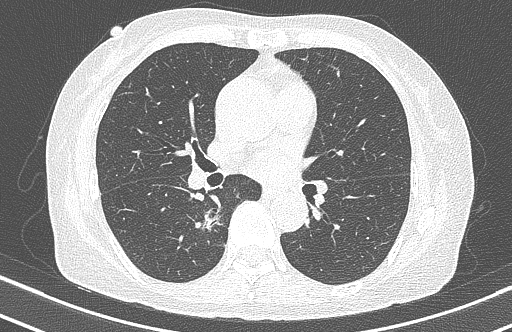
CT of the lungs, series of 6 axial images, cranial to caudal, lung window.
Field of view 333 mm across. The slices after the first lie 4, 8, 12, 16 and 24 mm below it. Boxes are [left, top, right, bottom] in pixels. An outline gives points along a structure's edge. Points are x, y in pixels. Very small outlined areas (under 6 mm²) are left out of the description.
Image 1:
A lesion is seen in the mid right lung, posteriorly; it measures about 17 x 16 mm here. It lies within [198, 208, 223, 233].
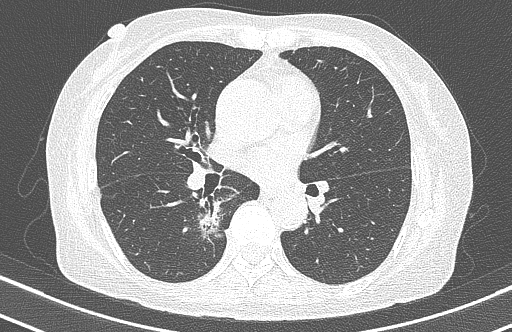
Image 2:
It measures about 2.7 x 2.1 cm on this slice. Its edge follows 214,202 217,202 220,205 218,211 222,214 223,221 217,227 219,229 218,235 203,238 199,230 197,230 191,224 185,226 185,223 190,220 190,217 192,217 194,213 197,213 198,215 204,215.
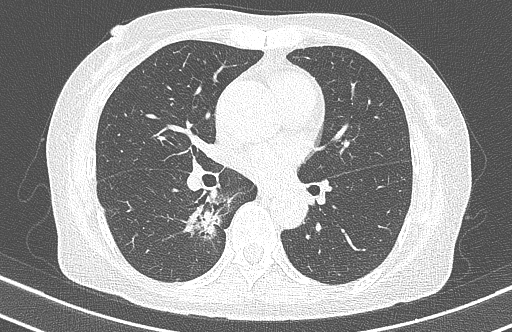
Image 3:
At this level it is about 3.3 x 2.3 cm. Its bounding box is [185, 201, 228, 238].
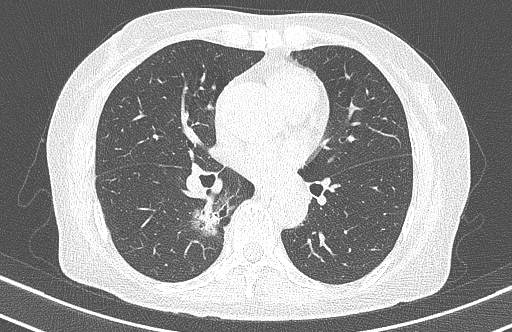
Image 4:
It measures about 23 x 20 mm on this slice. It lies within [192, 204, 221, 238].
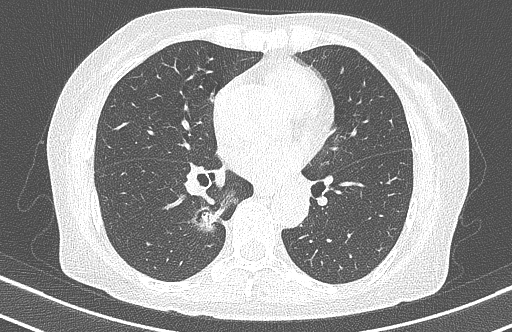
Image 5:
At this level it is about 21 by 19 mm. Its bounding box is [195, 208, 224, 234].
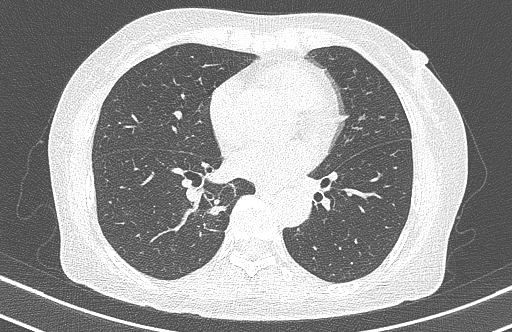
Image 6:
A lesion is seen in the right lung, posteriorly; it measures about 17 x 10 mm here. The tumor is larger on the slices above. Its edge follows 217,205 225,206 225,211 221,213 211,214 210,215 213,216 213,219 210,219 209,223 206,223 204,215 208,213 208,207.
Impression: Mass measuring 33 by 23 mm on its widest slice and 32 mm from top to bottom, volume about 7.1 mL. Primary lung cancer should be considered.